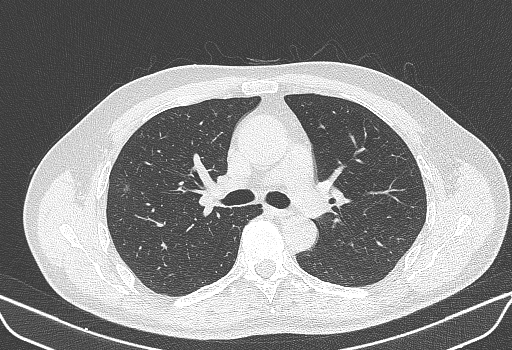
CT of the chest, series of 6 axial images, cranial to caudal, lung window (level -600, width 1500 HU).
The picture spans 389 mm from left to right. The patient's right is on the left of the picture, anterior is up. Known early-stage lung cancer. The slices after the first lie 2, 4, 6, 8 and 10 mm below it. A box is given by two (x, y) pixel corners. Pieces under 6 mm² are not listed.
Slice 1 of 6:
A nodule is seen in the mid right lung, surrounded by aerated lung; it measures about 10 x 8 mm here. Location on the image: (122, 185)-(133, 197).
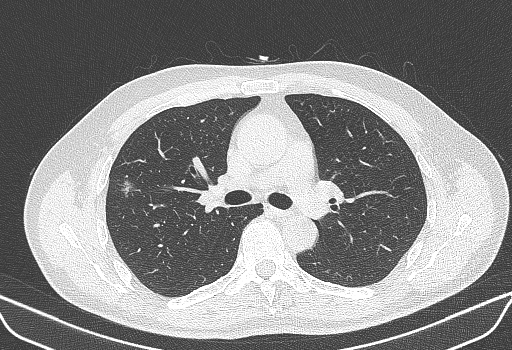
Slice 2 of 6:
The nodule measures about 1.5 x 1.1 cm here. Position: (121, 180)-(134, 198).
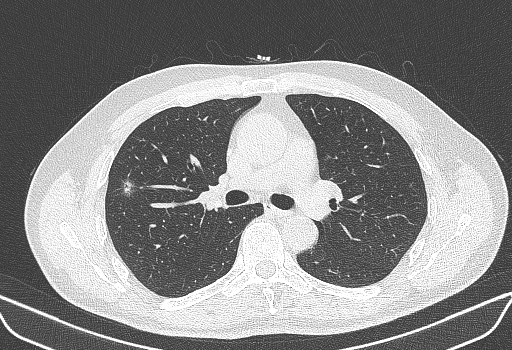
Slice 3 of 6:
The nodule measures about 1.3 x 1.2 cm here. Its bounding box is (119, 179)-(134, 194).
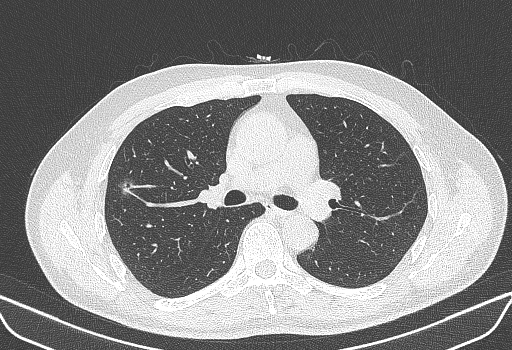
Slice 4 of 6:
It measures about 14 x 13 mm on this slice. Its bounding box is (118, 178)-(134, 195).
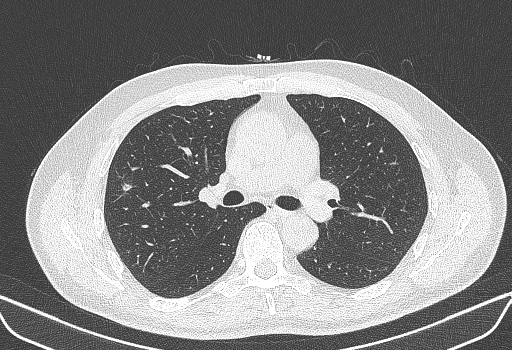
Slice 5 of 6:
The nodule measures about 1.3 x 1.2 cm here. Position: (119, 179)-(133, 194).
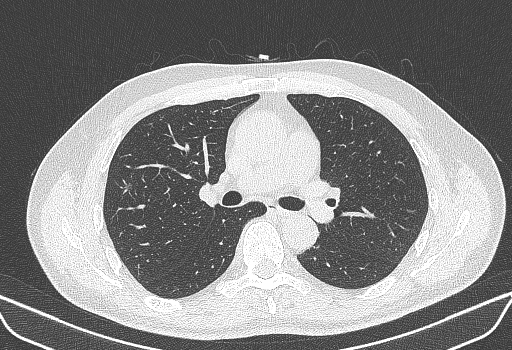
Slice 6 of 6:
It measures about 10 by 8 mm on this slice. It lies within (122, 182)-(132, 192).
IMPRESSION: The nodule measures 14 by 13 mm at its widest and spans 12 mm craniocaudally. This is the known early-stage lung cancer.